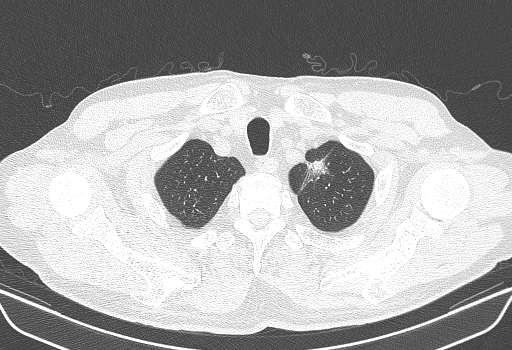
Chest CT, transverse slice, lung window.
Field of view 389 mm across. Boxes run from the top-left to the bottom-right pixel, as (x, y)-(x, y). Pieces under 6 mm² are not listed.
Description: A nodule is seen in the upper left lung, surrounded by aerated lung; it measures about 26 x 21 mm here. Its bounding box is (303, 158)-(330, 185).
Conclusion: Primary lung cancer should be considered.